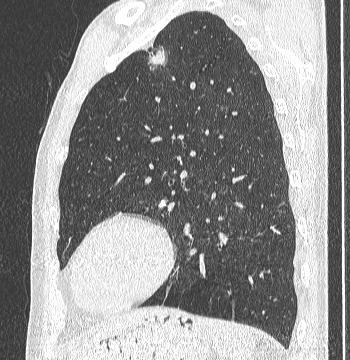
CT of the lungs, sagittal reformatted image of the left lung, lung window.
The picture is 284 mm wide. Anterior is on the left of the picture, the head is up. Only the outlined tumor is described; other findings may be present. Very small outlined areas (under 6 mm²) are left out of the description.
FINDINGS: A solid nodule is seen within the upper left lung, with aerated lung around it; it measures about 2.2 x 1.7 cm here.
Summary: Suspicious for primary lung cancer.